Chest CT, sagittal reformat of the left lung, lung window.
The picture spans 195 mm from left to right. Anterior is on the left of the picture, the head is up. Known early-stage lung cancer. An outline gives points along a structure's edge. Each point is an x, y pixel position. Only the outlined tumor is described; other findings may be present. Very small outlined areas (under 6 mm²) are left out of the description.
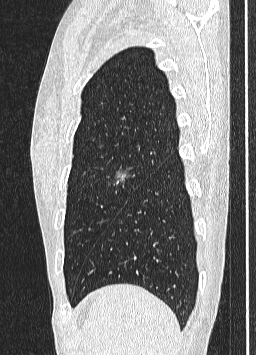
- Findings: This plane shows a nodule within the mid left lung, with aerated lung around it, about 16 by 14 mm.
- Position: Its edge follows 117,168 129,168 132,175 131,179 129,179 128,182 113,181 113,175 116,173.
- Impression: In keeping with the known early-stage lung cancer.